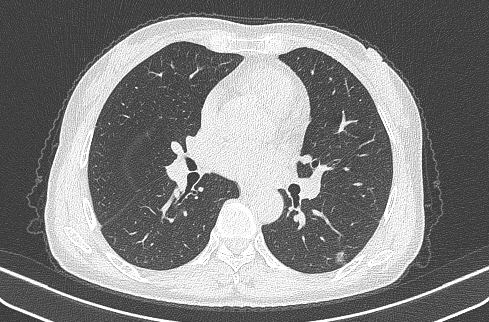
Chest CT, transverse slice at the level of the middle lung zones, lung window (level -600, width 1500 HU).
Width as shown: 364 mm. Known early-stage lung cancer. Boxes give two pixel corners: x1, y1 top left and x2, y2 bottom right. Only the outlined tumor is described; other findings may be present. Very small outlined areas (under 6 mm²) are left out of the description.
This slice shows a nodule in the mid left lung, surrounded by aerated lung, toward the back, about 1.2 x 1.0 cm. Its bounding box is x1=331 y1=250 x2=345 y2=263. This is the known early-stage lung cancer.